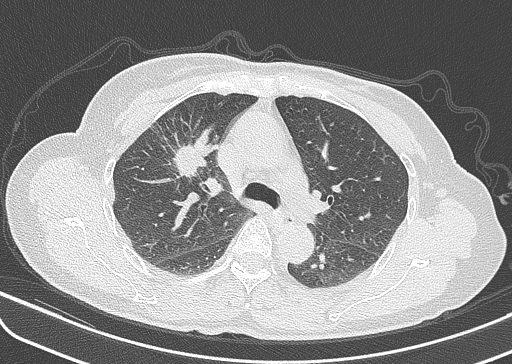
CT of the chest, axial slice, lung window (level -600, width 1600 HU).
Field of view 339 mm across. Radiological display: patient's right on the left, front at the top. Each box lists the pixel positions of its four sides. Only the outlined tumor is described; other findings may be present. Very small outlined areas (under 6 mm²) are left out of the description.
This slice shows a solid mass in the right lung, surrounded by aerated lung, about 31 by 24 mm. It lies within left=175, top=134, right=213, bottom=177. Primary lung cancer should be considered.